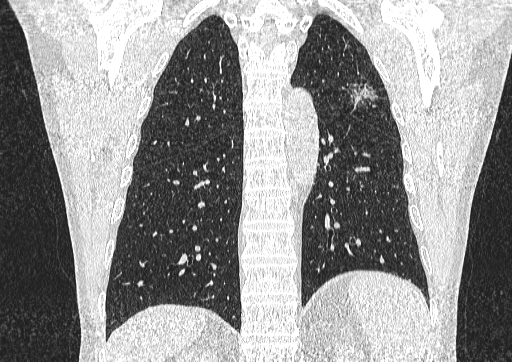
Chest CT, coronal reconstruction, lung window.
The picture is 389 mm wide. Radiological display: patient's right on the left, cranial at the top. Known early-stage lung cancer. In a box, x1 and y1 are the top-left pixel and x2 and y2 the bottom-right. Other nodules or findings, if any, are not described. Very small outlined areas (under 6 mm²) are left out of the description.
Nodule in the upper left lung, surrounded by aerated lung, about 26 x 25 mm in this plane. Position: x1=348 y1=76 x2=377 y2=104. In keeping with the known early-stage lung cancer.